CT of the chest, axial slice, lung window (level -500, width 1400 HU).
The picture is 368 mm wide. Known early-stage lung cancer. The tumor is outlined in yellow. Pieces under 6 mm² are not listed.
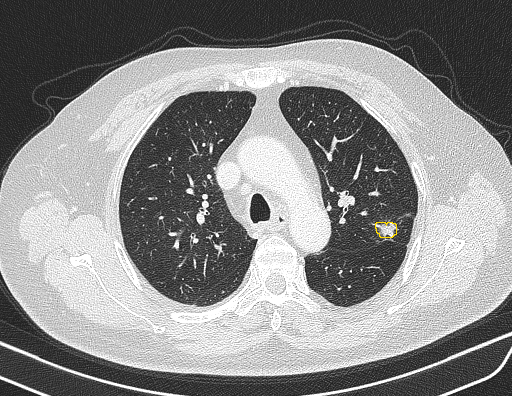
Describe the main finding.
This slice shows a solid nodule in the left lung, surrounded by aerated lung, about 16 by 12 mm. This is the known early-stage lung cancer.